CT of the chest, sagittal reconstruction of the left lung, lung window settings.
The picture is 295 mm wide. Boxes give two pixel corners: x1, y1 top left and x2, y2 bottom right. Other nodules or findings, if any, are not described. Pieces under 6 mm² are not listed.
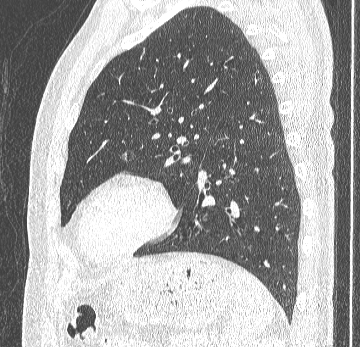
On this image: A nodule is seen within the mid left lung, with aerated lung around it, anteriorly; it measures about 9 x 8 mm here. Its bounding box is x1=120 y1=151 x2=128 y2=160.
Impression: Primary lung cancer should be considered.